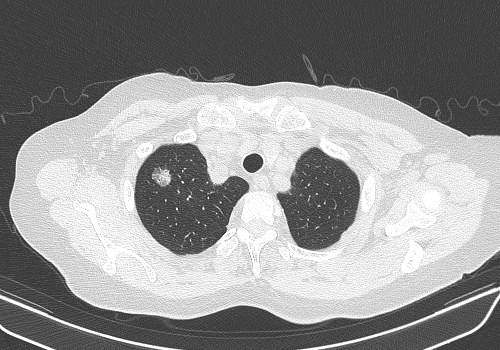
Thoracic CT, axial image through the upper lungs, lung window.
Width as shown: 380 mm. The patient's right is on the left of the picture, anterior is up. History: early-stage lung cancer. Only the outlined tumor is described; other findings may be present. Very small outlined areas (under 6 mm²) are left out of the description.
{"findings": "There is a solid nodule within the upper right lung, with aerated lung around it, toward the front, measuring about 18 x 15 mm on this slice.", "impression": "In keeping with the known early-stage lung cancer."}